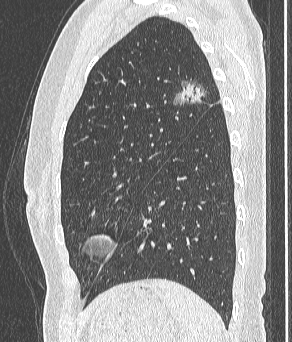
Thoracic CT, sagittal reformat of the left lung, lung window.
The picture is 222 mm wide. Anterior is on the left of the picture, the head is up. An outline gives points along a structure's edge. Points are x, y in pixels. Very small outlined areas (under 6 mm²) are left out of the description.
FINDINGS: Nodule within the left lung, with aerated lung around it, posteriorly, about 30 by 23 mm in this plane. Outline: (192, 76) (197, 76) (197, 82) (200, 84) (202, 88) (206, 88) (206, 94) (200, 101) (200, 103) (197, 104) (196, 106) (183, 107) (180, 104) (178, 107) (175, 107) (174, 106) (175, 96) (177, 92) (181, 91) (182, 88) (181, 79) (186, 79) (187, 82).
Impression: Suspicious for primary lung cancer.